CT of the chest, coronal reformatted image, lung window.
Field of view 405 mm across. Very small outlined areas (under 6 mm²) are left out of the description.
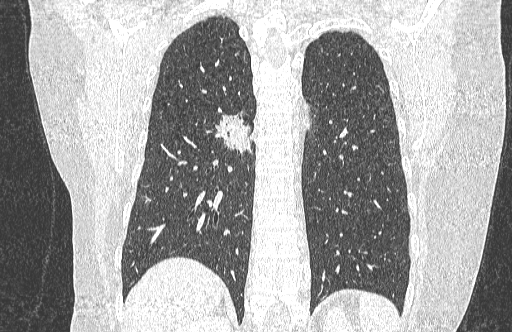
There is a solid mass in the mid right lung, measuring about 38 x 33 mm on this plane. Suspicious for primary lung cancer.